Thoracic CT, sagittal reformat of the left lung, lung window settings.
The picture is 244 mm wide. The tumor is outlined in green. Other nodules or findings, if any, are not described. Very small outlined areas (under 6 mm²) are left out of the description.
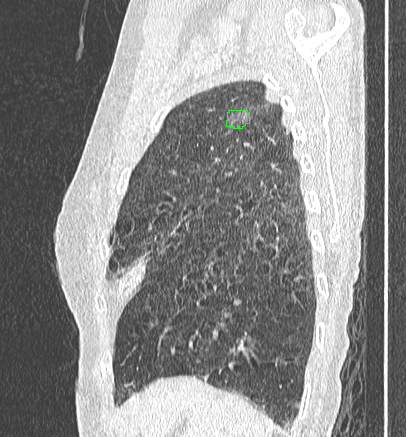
There is a lesion within the upper left lung, with aerated lung around it, measuring about 15 by 12 mm on this plane. Only the margin of the tumor lies in this plane.